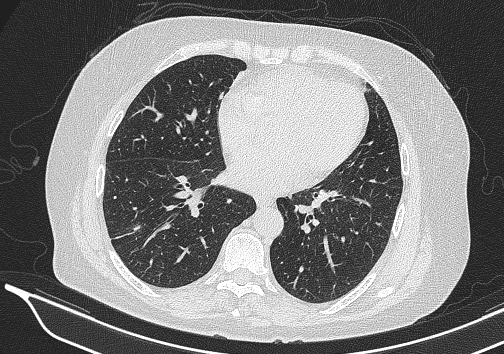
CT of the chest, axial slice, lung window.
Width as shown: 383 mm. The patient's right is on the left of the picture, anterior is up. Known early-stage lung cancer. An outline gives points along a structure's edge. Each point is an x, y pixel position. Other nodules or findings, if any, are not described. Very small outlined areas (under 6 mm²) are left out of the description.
On this image: A nodule is seen in the lower right lung, surrounded by aerated lung; it measures about 9 by 6 mm here. This slice lies near the upper end of the tumor. Its outline runs through 136,222 139,224 138,227 140,230 141,229 142,230 141,232 139,229 137,231 133,229 134,224.